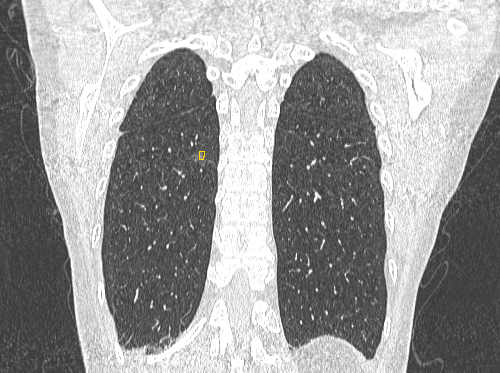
Thoracic CT, coronal reformat, lung window settings.
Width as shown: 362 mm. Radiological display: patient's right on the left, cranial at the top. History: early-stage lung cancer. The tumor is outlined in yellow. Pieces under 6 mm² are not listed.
Description: Nodule in the mid right lung, surrounded by aerated lung, about 6 by 4 mm in this plane. This plane passes near the tumor's edge.